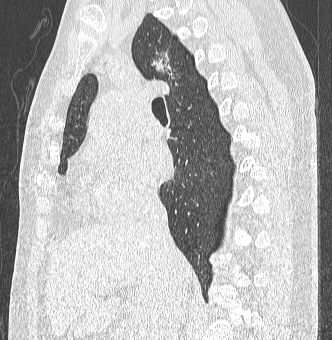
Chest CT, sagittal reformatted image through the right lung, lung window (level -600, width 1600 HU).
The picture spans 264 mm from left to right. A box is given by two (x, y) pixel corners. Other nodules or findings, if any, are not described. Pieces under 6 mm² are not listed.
- Findings: Nodule within the upper right lung, about 19 x 16 mm in this plane.
- Position: It lies within (152, 52)-(171, 72).
- Impression: Primary lung cancer should be considered.